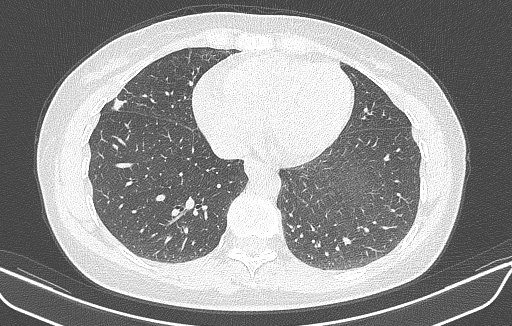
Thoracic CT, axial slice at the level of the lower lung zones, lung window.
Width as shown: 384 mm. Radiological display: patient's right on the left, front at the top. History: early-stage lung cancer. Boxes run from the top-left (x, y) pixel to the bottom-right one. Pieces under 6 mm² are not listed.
Description: There is a nodule within the lower right lung, anteriorly, measuring about 9 x 8 mm on this slice. The tumor is larger on the slices above. Position: (117, 98) to (128, 108).